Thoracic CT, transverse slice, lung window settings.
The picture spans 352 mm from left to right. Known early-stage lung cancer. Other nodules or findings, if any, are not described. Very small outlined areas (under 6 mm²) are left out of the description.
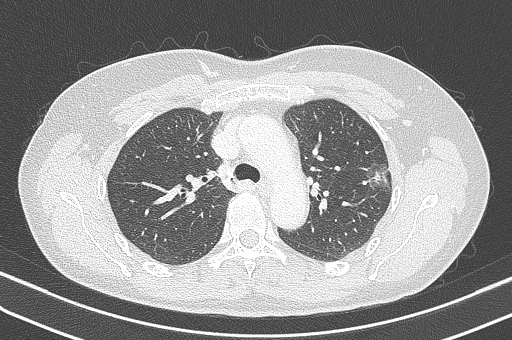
A nodule is seen within the left lung; it measures about 22 x 19 mm here. This is the known early-stage lung cancer.